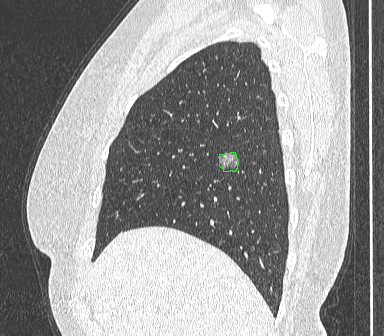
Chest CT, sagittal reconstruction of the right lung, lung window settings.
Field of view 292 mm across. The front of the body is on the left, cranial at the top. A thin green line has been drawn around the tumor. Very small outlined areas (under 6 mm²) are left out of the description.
There is a nodule in the mid right lung, surrounded by aerated lung, measuring about 16 x 15 mm on this plane. Suspicious for primary lung cancer.